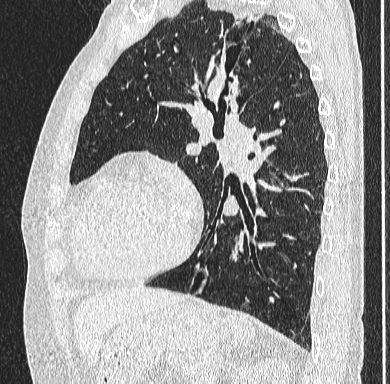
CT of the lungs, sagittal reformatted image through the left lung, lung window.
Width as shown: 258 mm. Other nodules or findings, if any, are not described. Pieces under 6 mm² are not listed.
- Findings: A nodule is seen in the lower left lung, surrounded by aerated lung; it measures about 20 by 11 mm here.
- Impression: Primary lung cancer should be considered.